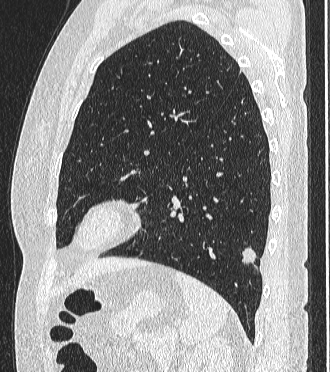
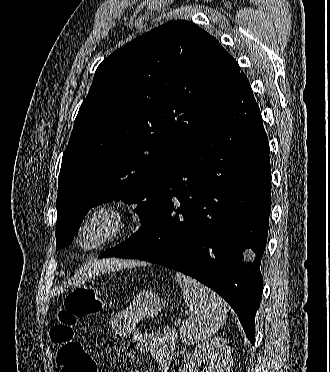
Chest CT, sagittal reconstruction through the left lung, shown in a lung window and a soft-tissue window.
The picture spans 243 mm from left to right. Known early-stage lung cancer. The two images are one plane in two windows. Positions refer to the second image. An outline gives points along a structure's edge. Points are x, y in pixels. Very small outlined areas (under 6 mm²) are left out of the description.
{"findings": "A solid nodule is seen within the lower left lung, with aerated lung around it, posteriorly; it measures about 15 x 12 mm here.", "position": "244,247 251,247 253,250 255,254 254,264 248,264 247,261 244,264 243,258 241,256.", "impression": "This is the known early-stage lung cancer."}